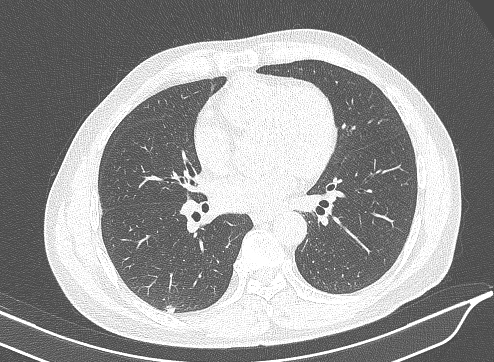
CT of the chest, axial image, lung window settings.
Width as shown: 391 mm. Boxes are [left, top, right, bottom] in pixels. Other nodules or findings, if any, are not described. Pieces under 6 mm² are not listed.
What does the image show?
A solid nodule is seen within the right lung, posteriorly; it measures about 9 x 7 mm here. Suspicious for primary lung cancer.
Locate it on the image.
Location on the image: [164, 305, 174, 312].